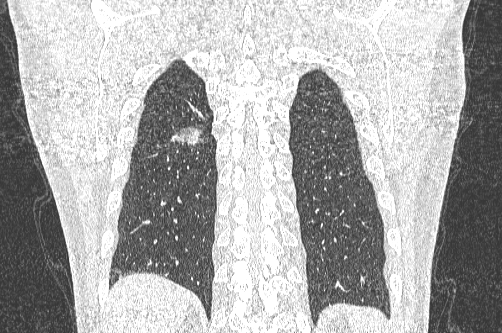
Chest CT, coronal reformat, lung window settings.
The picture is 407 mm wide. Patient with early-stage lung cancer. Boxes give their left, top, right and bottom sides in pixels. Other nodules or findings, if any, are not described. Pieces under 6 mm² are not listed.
- Findings: Two separate areas of tumor are outlined on this plane. The tumor lies within the mid right lung, with aerated lung around it. Part 1 measures about 28 by 18 mm. Part 2 measures about 4 x 4 mm.
- Position: Part 1. Its bounding box is left=171, top=125, right=204, bottom=147. Part 2. Position: left=199, top=118, right=202, bottom=121.
- Impression: This is the known early-stage lung cancer.